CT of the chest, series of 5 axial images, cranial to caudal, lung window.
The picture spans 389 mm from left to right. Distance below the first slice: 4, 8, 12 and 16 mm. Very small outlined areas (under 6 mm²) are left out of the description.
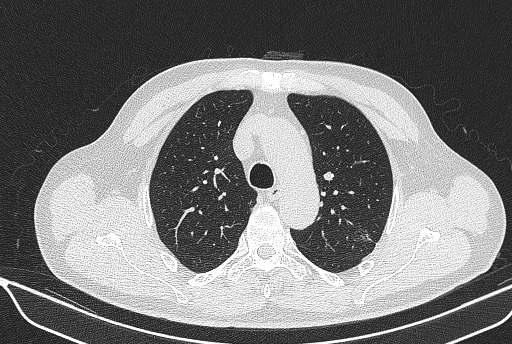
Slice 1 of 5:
This slice shows a nodule in the upper left lung, surrounded by aerated lung, posteriorly, about 15 by 11 mm.
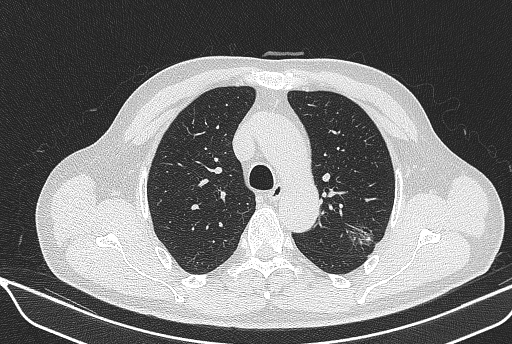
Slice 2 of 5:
At this level it is about 23 by 17 mm.
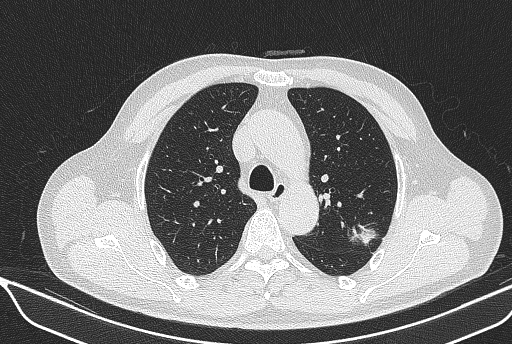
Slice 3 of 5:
At this level it is about 25 x 18 mm.
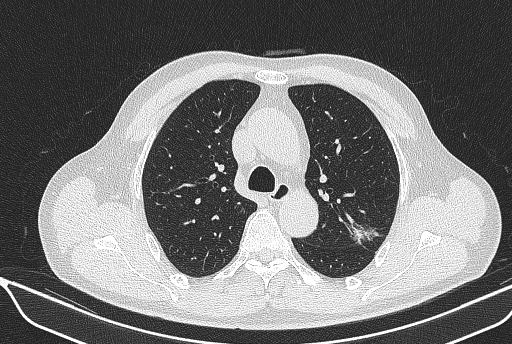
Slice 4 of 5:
The nodule measures about 2.3 x 1.9 cm here.
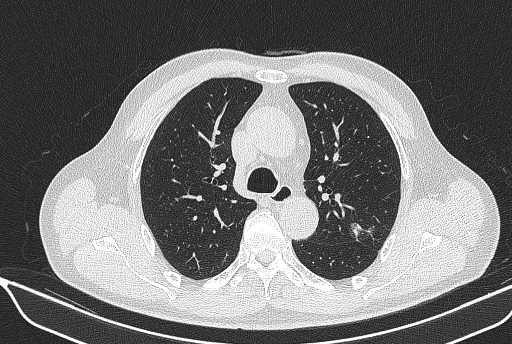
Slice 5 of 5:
This slice shows a nodule in the left lung, surrounded by aerated lung, toward the back, about 2.1 x 1.6 cm.
IMPRESSION: The nodule measures 2.5 x 1.8 cm at its widest and spans 22 mm craniocaudally. Primary lung cancer should be considered.